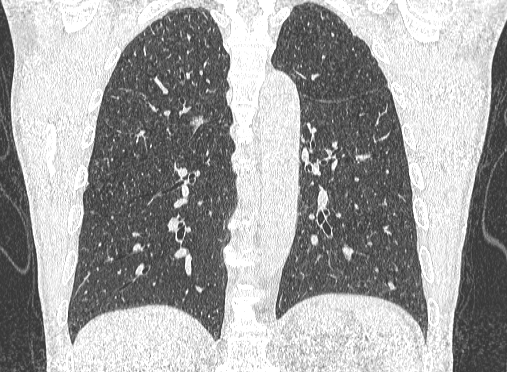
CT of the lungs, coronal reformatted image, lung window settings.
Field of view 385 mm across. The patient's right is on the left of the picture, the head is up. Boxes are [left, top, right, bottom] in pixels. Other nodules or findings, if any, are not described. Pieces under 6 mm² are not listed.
Description: A nodule is seen within the right lung, with aerated lung around it; it measures about 18 by 11 mm here. Its bounding box is [189, 113, 204, 133].
Conclusion: Concerning for primary lung cancer.